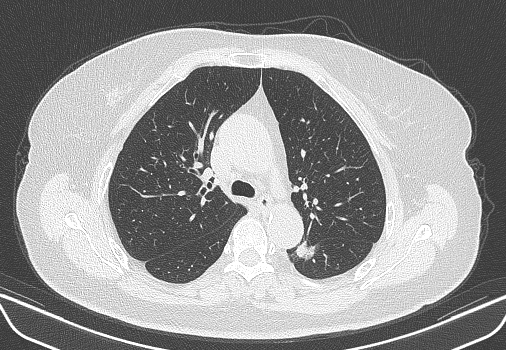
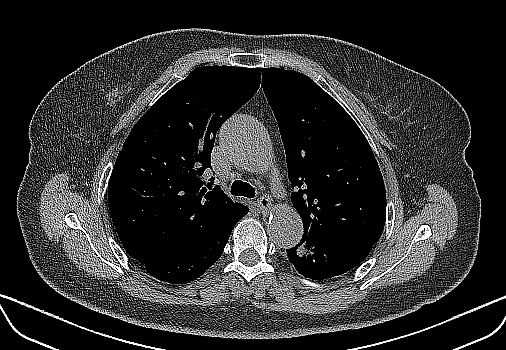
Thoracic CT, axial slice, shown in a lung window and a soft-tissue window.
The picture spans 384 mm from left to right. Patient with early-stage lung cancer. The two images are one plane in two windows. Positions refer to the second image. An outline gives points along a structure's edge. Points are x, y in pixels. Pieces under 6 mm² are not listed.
On this image: A solid nodule is seen in the left lung, posteriorly; it measures about 18 by 15 mm here. Its outline runs through (304, 238) (309, 240) (314, 246) (314, 252) (307, 261) (304, 261) (303, 259) (304, 258) (299, 256) (296, 253) (298, 245) (303, 243) (302, 240).
Summary: This is the known early-stage lung cancer.